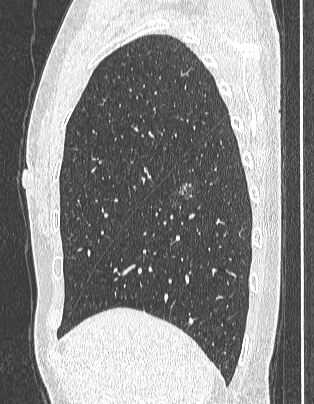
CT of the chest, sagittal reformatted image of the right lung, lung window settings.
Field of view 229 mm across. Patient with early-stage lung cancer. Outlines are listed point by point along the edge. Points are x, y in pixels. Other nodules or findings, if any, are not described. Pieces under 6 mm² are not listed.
FINDINGS: There is a nodule in the mid right lung, surrounded by aerated lung, measuring about 23 x 12 mm on this plane. Its outline runs through 190,183 192,183 193,186 189,200 187,202 185,202 184,200 183,202 178,202 176,199 174,206 172,206 171,203 174,193 178,192 181,186 188,186.
IMPRESSION: In keeping with the known early-stage lung cancer.